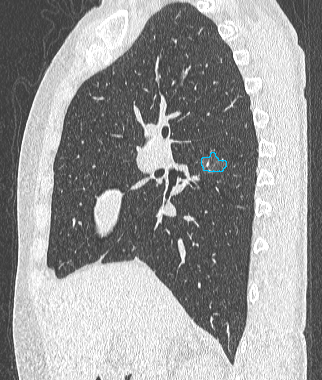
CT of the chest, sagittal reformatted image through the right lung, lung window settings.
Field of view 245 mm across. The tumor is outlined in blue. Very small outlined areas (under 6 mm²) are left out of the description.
There is a nodule in the mid right lung, posteriorly, measuring about 19 by 14 mm on this plane. Concerning for primary lung cancer.